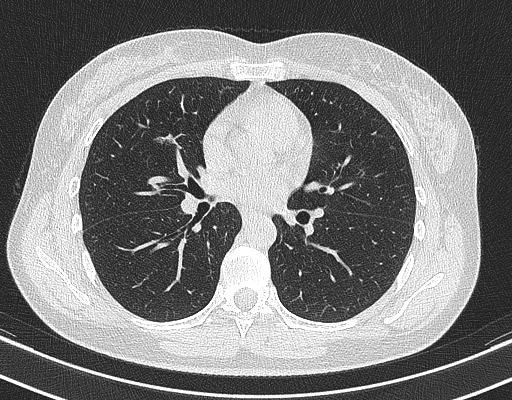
CT of the lungs, axial image at the level of the middle lung zones, lung window (level -500, width 1400 HU).
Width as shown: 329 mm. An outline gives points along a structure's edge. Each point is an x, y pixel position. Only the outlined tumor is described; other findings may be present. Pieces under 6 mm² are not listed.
On this image: A nodule is seen in the mid right lung, surrounded by aerated lung, anteriorly; it measures about 9 x 8 mm here. Its edge follows 171,132 173,133 176,142 164,143 163,139 167,136 168,133.
IMPRESSION: Concerning for primary lung cancer.